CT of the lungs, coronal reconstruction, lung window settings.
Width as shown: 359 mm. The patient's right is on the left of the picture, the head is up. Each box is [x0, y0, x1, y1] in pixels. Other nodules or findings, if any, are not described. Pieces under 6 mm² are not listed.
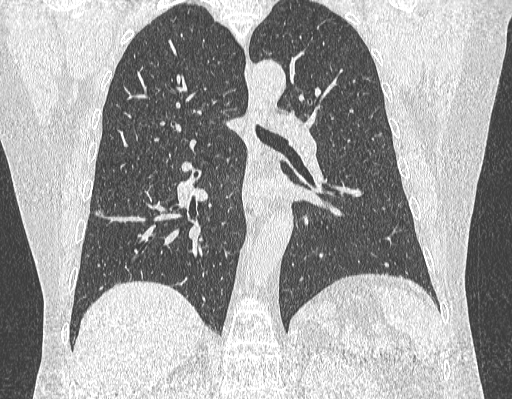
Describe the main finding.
There is a nodule within the right lung, with aerated lung around it, measuring about 10 by 8 mm on this plane. Concerning for primary lung cancer.
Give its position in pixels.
It lies within [92, 208, 104, 217].